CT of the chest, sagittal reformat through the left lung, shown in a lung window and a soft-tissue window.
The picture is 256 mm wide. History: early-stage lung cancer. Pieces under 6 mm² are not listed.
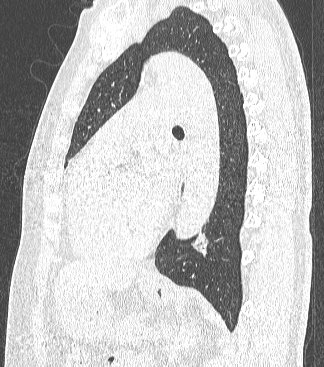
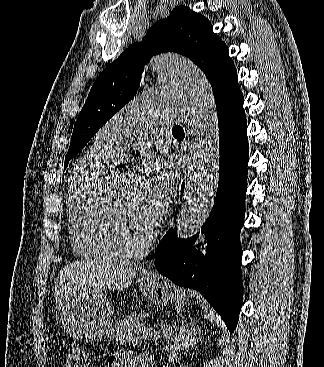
{"findings": "There is a solid nodule within the lower left lung, measuring about 2.2 x 1.2 cm on this plane.", "impression": "This is the known early-stage lung cancer."}